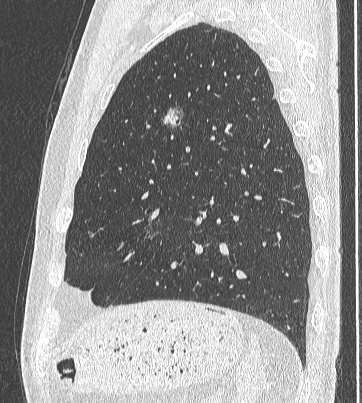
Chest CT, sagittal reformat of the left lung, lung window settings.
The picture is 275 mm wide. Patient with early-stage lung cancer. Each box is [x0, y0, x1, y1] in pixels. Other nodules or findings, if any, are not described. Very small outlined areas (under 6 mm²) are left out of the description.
- Findings: There is a nodule in the left lung, surrounded by aerated lung, measuring about 2.0 x 1.6 cm on this plane.
- Position: Its bounding box is [163, 107, 183, 127].
- Impression: In keeping with the known early-stage lung cancer.